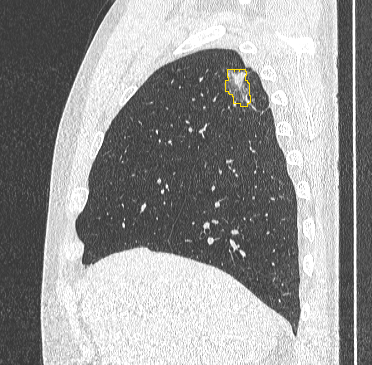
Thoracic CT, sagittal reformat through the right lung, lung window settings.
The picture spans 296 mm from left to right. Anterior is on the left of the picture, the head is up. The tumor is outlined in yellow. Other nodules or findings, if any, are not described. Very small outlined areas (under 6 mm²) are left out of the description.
Nodule in the upper right lung, surrounded by aerated lung, posteriorly, about 32 by 21 mm in this plane. Suspicious for primary lung cancer.